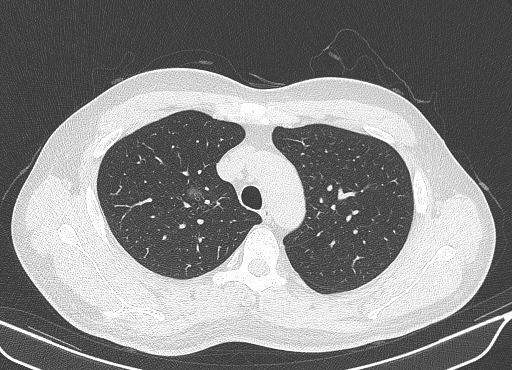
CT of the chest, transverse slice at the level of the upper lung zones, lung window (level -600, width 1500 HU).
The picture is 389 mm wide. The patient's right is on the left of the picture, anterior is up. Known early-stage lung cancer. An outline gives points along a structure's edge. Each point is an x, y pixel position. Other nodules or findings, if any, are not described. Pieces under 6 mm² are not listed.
Description: A ground-glass nodule is seen within the upper right lung, with aerated lung around it; it measures about 14 by 11 mm here. Outline: 191,186 197,188 199,192 202,194 203,197 200,201 197,202 195,201 193,197 190,198 187,197 186,194 189,187.
Conclusion: In keeping with the known early-stage lung cancer.